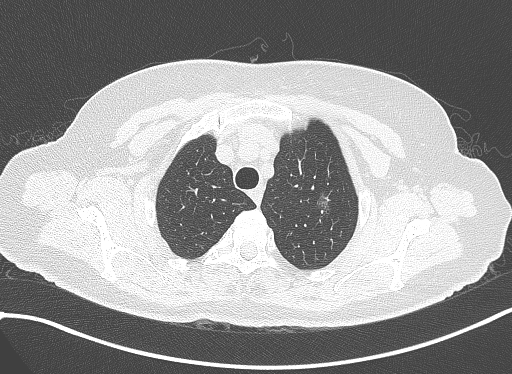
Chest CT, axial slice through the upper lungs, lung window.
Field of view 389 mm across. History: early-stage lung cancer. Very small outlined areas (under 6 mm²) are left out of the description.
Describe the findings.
This slice shows a pure ground-glass nodule within the upper left lung, with aerated lung around it, about 16 x 11 mm. In keeping with the known early-stage lung cancer.